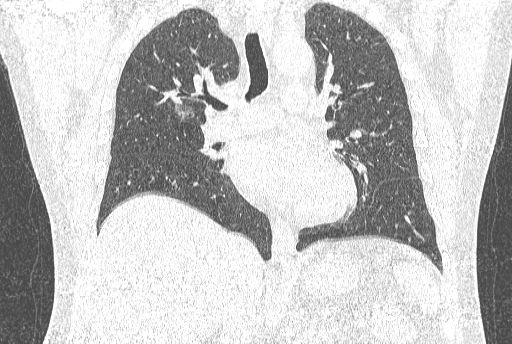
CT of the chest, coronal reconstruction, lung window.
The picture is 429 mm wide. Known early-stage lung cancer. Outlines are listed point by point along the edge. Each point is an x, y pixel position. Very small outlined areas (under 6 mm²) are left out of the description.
Nodule in the right lung, surrounded by aerated lung, about 20 by 15 mm in this plane. Its outline runs through 177,104 180,104 182,107 184,105 186,107 188,105 191,107 193,105 193,111 195,112 196,116 194,118 191,118 189,116 188,118 186,118 184,120 181,116 177,115 175,112 175,107. This is the known early-stage lung cancer.